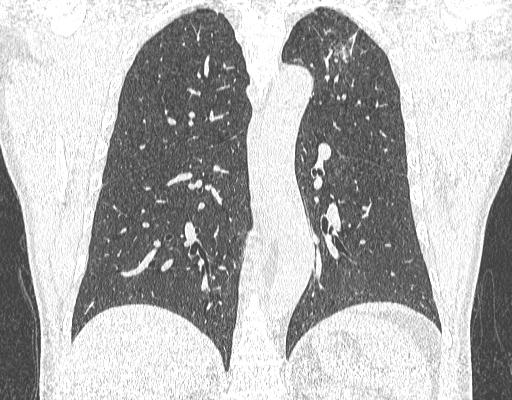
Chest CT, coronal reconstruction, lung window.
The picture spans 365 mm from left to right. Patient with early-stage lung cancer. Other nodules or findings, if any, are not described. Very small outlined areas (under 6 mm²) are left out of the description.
Nodule within the upper left lung, with aerated lung around it, about 15 x 13 mm in this plane. This plane passes near the tumor's edge.